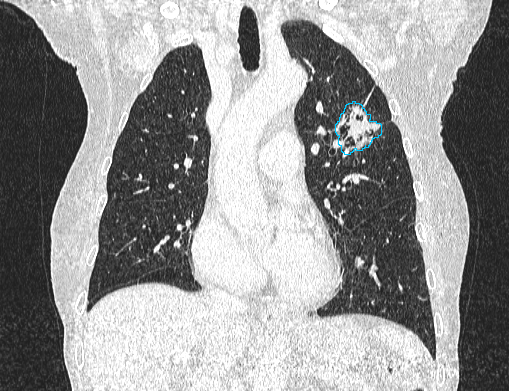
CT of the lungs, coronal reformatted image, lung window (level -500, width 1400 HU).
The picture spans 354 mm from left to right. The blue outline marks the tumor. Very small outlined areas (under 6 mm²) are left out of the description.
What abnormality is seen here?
A mass is seen in the mid left lung, surrounded by aerated lung; it measures about 37 by 32 mm here. Suspicious for primary lung cancer.